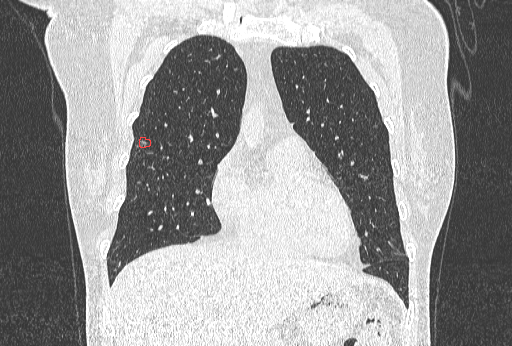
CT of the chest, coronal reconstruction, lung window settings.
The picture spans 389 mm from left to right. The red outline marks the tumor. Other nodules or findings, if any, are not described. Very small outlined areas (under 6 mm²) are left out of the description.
There is a nodule in the mid right lung, surrounded by aerated lung, measuring about 8 x 8 mm on this plane. Only the margin of the tumor lies in this plane.